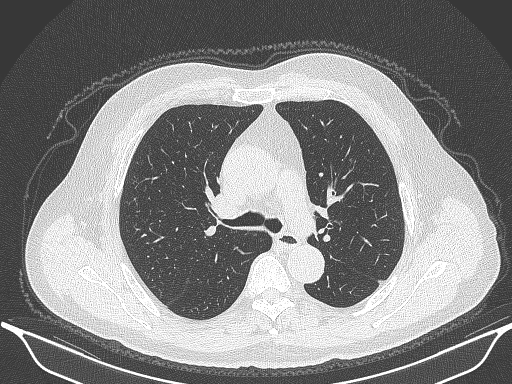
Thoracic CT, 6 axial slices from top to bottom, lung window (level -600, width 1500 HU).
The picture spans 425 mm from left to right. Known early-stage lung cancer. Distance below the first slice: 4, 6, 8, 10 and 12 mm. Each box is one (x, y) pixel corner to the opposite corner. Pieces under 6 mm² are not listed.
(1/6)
Nodule in the left lung, surrounded by aerated lung, toward the front, about 6 x 6 mm in this plane. This slice lies near the upper end of the tumor. Its bounding box is (348, 158) to (354, 164).
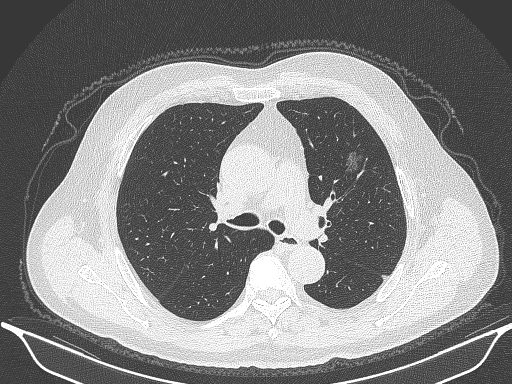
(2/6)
The nodule measures about 18 by 16 mm here. Its bounding box is (345, 151) to (363, 171).
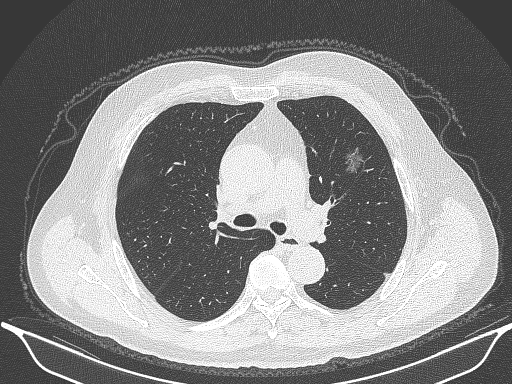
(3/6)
At this level it is about 2.1 x 1.7 cm. Position: (344, 150) to (363, 173).
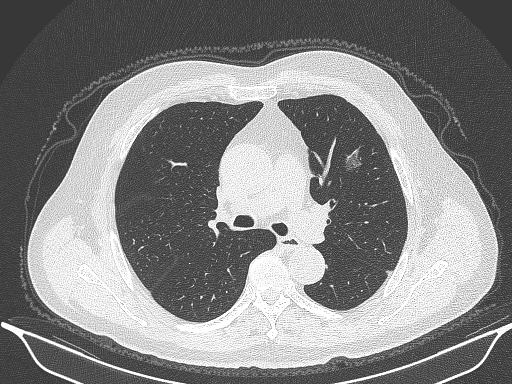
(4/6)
The nodule measures about 20 x 17 mm here. Location on the image: (344, 151) to (363, 173).
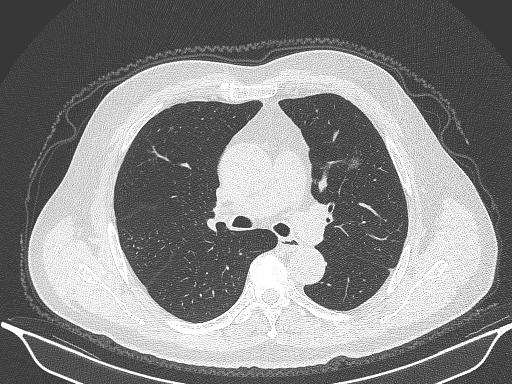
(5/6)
It measures about 15 x 14 mm on this slice. Its bounding box is (345, 154) to (362, 170).
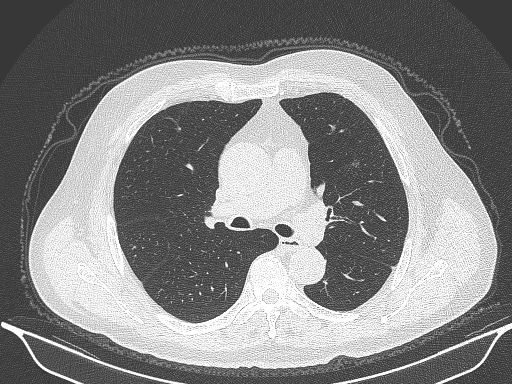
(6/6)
It measures about 1.2 x 1.1 cm on this slice. The tumor is larger on the slices above. Location on the image: (346, 157) to (359, 168).
Impression: Nodule measuring 21 by 17 mm on its widest slice and 16 mm from top to bottom, volume about 2.2 mL. In keeping with the known early-stage lung cancer.